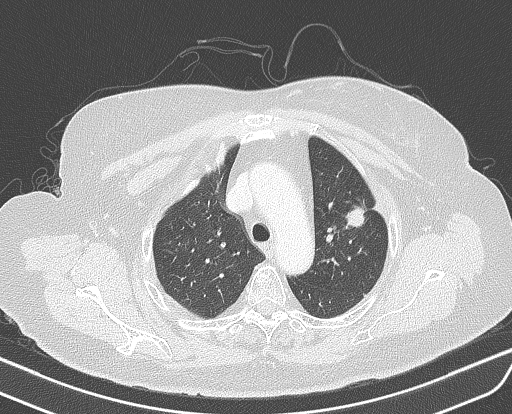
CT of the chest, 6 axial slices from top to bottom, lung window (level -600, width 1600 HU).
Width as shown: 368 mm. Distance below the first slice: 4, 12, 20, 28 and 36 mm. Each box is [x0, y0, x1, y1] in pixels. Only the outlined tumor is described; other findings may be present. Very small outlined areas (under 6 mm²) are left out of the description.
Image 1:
There is a lesion within the upper left lung, with aerated lung around it, measuring about 1.7 x 1.6 cm on this slice. This slice lies near the upper end of the tumor.
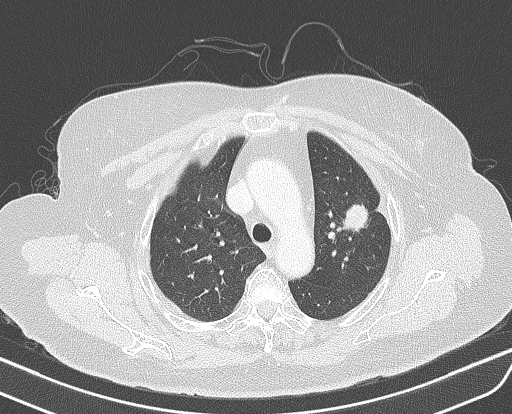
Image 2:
It measures about 2.0 x 1.8 cm on this slice. The tumor is larger on the slices below.
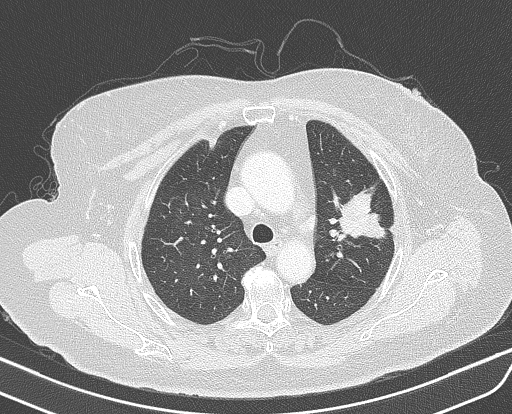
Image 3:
The solid mass measures about 3.8 x 3.1 cm here.
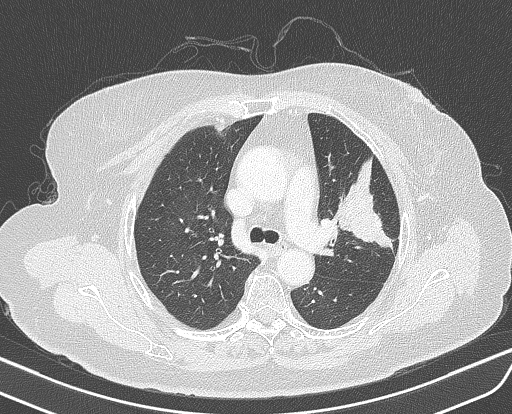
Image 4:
This slice shows a solid mass in the left lung, about 4.8 x 3.0 cm.
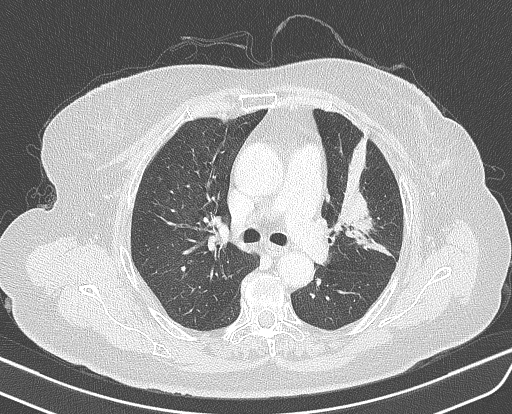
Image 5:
At this level it is about 41 x 25 mm.
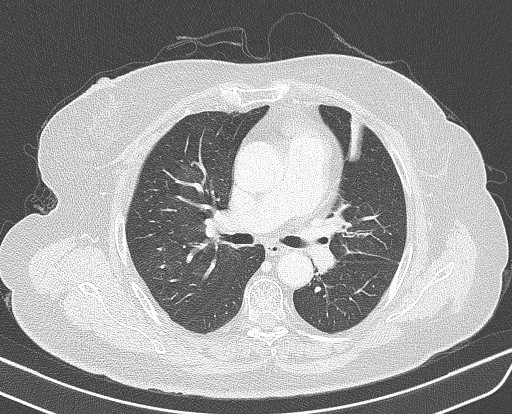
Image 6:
A lesion is seen within the mid left lung; it measures about 13 x 6 mm here. The tumor is larger on the slices above. Location on the image: [338, 204, 346, 220].
Impression: The solid mass measures 48 by 30 mm at its widest and spans 43 mm craniocaudally. Suspicious for primary lung cancer.